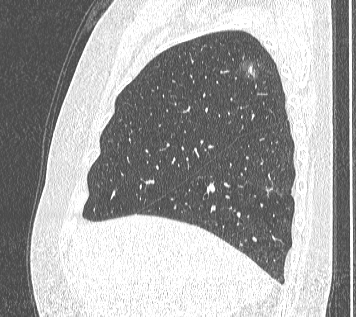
Thoracic CT, sagittal reformat of the right lung, lung window settings.
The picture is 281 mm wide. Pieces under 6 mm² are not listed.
{"findings": "A nodule is seen in the upper right lung, surrounded by aerated lung, toward the back; it measures about 18 x 14 mm here.", "impression": "Suspicious for primary lung cancer."}